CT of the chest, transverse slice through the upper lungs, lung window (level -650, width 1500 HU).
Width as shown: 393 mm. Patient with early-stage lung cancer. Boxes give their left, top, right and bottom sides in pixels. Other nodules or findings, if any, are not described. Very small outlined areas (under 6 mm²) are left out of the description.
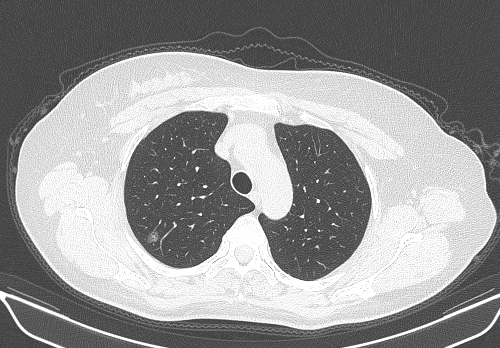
{"findings": "A nodule is seen in the upper right lung, surrounded by aerated lung, toward the back; it measures about 13 by 12 mm here.", "position": "Its bounding box is left=144, top=230, right=159, bottom=243.", "impression": "This is the known early-stage lung cancer."}